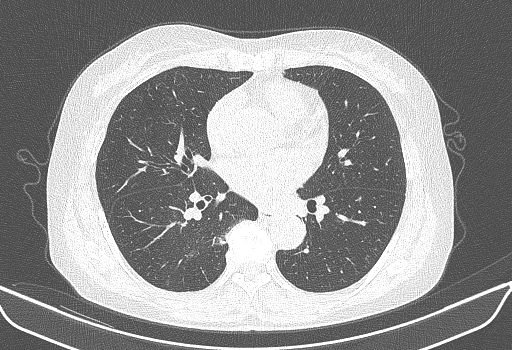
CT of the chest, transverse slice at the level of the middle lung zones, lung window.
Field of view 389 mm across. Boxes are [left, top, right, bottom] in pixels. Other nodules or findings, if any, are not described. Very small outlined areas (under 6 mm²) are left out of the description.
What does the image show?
Four separate areas of tumor are outlined on this slice. The tumor lies in the mid right lung, surrounded by aerated lung, toward the back. Part 1 measures about 26 x 17 mm. Part 2 measures about 6 by 5 mm. Part 3 measures about 4 x 4 mm. Part 4 measures about 4 by 4 mm. This slice lies near the lower end of the tumor.
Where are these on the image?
Part 1. Location on the image: [179, 229, 198, 261]. Part 2. It lies within [181, 223, 188, 226]. Part 3. Its bounding box is [173, 238, 176, 241]. Part 4. It lies within [176, 225, 179, 228].